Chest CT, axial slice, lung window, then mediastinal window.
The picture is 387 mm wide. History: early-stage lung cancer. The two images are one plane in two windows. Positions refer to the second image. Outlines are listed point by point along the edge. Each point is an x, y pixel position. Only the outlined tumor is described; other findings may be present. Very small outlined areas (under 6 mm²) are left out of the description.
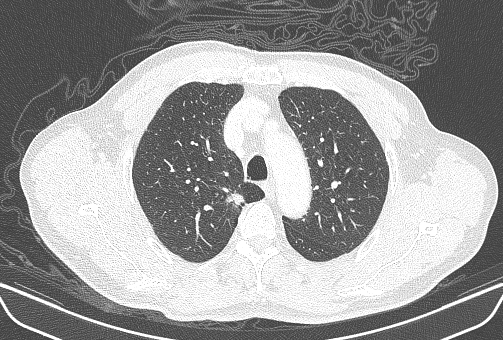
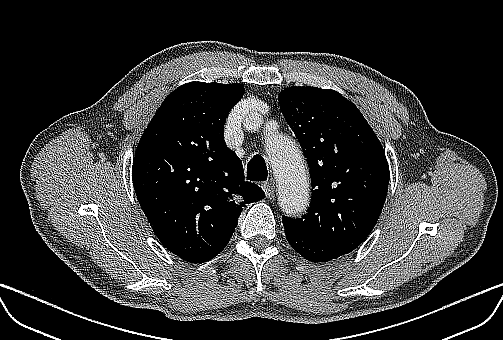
A solid nodule is seen in the upper right lung; it measures about 1.7 x 1.4 cm here. Its edge follows (230, 188) (242, 194) (245, 201) (244, 204) (236, 206) (226, 201) (225, 198) (228, 195) (227, 192). This is the known early-stage lung cancer.